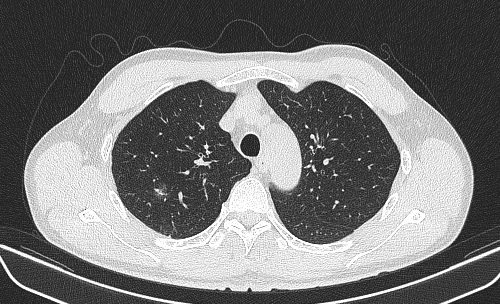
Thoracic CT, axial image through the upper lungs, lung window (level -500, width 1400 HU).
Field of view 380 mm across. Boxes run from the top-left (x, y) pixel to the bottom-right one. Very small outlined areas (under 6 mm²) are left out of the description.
Description: This slice shows a nodule within the upper right lung, with aerated lung around it, about 1.2 x 1.1 cm. It lies within (156, 184) to (168, 197).
Conclusion: Concerning for primary lung cancer.